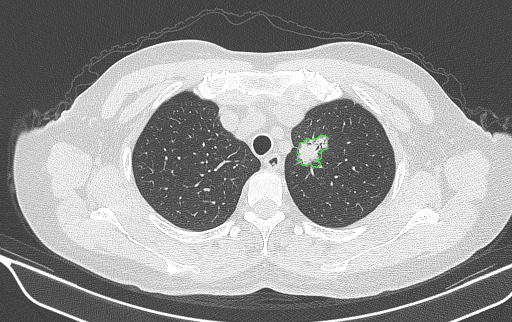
Chest CT, axial slice, lung window (level -600, width 1600 HU).
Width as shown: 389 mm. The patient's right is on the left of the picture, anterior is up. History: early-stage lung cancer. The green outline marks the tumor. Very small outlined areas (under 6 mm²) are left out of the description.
This slice shows a lesion within the upper left lung, about 27 x 21 mm. This is the known early-stage lung cancer.